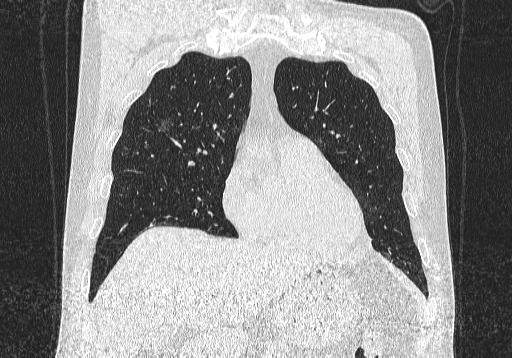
Thoracic CT, coronal reformat, lung window.
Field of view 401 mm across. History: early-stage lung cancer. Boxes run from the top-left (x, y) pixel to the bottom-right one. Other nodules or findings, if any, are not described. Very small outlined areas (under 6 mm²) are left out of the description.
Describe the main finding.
A nodule is seen within the mid right lung, with aerated lung around it; it measures about 13 by 11 mm here. This is the known early-stage lung cancer.
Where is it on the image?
Its bounding box is (159, 119) to (172, 133).